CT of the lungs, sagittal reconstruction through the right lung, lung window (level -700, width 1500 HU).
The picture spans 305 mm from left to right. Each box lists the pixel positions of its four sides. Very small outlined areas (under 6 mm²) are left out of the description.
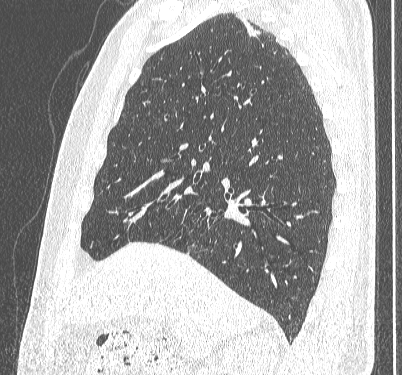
Findings: There is a nodule within the right lung, with aerated lung around it, toward the front, measuring about 1.4 x 1.0 cm on this plane. Its bounding box is left=129, top=208, right=143, bottom=223.
Summary: Suspicious for primary lung cancer.